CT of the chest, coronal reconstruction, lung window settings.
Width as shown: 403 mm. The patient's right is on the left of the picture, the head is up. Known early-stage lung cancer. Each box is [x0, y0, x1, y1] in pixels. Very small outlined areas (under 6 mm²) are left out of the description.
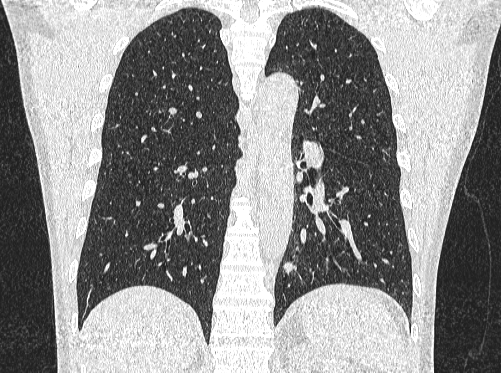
Nodule within the lower left lung, with aerated lung around it, about 13 x 11 mm in this plane. It lies within [283, 261, 297, 274]. This is the known early-stage lung cancer.